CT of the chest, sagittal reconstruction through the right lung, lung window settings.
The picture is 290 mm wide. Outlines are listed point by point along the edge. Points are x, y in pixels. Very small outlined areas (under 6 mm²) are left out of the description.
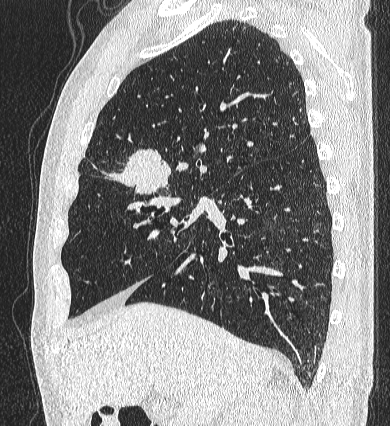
Description: There is a solid mass within the mid right lung, with aerated lung around it, toward the front, measuring about 4.4 x 3.7 cm on this plane. Outline: 136,148 148,148 151,152 159,152 164,156 169,165 169,172 164,180 166,187 163,191 154,190 150,194 145,194 140,191 135,191 133,188 129,188 125,184 117,184 114,182 114,176 121,169 125,168 129,157.
IMPRESSION: Primary lung cancer should be considered.